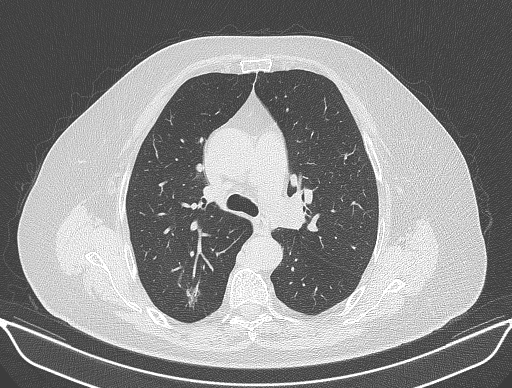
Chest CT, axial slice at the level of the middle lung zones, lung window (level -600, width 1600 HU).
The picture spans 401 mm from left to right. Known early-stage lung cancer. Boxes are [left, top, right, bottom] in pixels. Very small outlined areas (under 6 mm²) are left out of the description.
- Findings: This slice shows a nodule within the mid right lung, with aerated lung around it, toward the back, about 1.6 x 1.3 cm.
- Position: [184, 285, 199, 303].
- Impression: This is the known early-stage lung cancer.